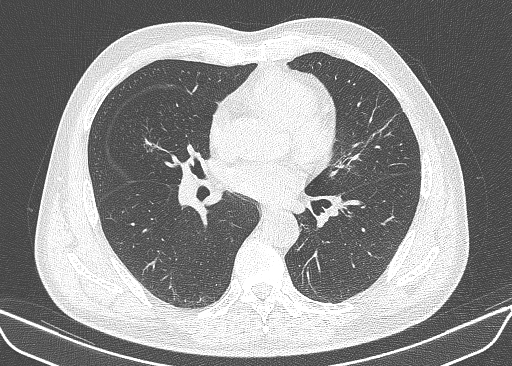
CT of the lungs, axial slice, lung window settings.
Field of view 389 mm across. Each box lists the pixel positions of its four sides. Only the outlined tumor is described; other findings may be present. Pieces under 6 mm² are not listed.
A nodule is seen within the right lung, with aerated lung around it; it measures about 14 by 10 mm here. Position: left=143, top=137, right=157, bottom=151. Concerning for primary lung cancer.